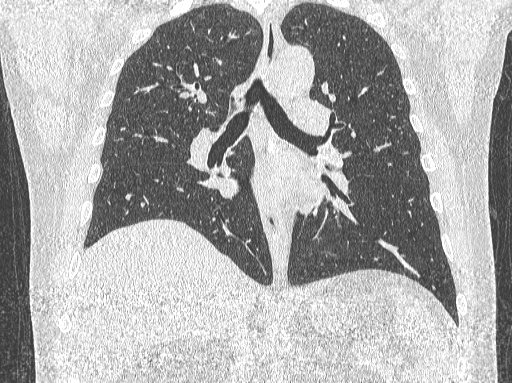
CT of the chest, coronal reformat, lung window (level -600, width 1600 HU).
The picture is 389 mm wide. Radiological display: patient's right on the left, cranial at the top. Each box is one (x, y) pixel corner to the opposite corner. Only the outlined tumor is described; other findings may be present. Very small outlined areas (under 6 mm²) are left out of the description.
FINDINGS: There is a nodule within the upper right lung, measuring about 7 by 3 mm on this plane. This plane passes near the tumor's edge. Location on the image: (217, 58) to (222, 65).